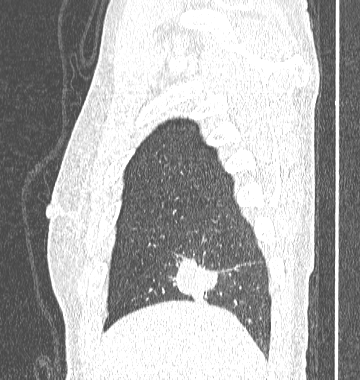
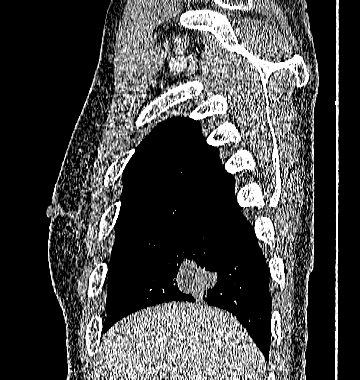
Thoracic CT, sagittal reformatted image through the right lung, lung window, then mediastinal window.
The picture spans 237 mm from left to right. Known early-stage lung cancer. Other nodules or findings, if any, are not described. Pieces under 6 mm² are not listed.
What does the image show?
A solid mass is seen in the lower right lung, surrounded by aerated lung; it measures about 3.0 x 2.9 cm here. In keeping with the known early-stage lung cancer.
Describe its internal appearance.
It has a median density of about 40 HU.